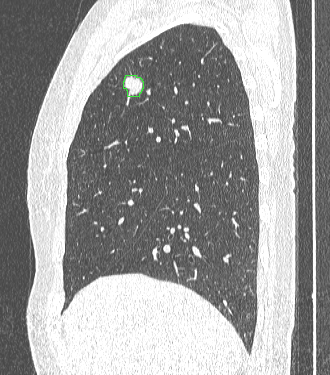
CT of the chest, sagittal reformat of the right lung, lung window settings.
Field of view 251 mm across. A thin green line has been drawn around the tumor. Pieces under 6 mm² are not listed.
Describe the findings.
There is a solid nodule within the upper right lung, with aerated lung around it, anteriorly, measuring about 18 by 15 mm on this plane. Primary lung cancer should be considered.